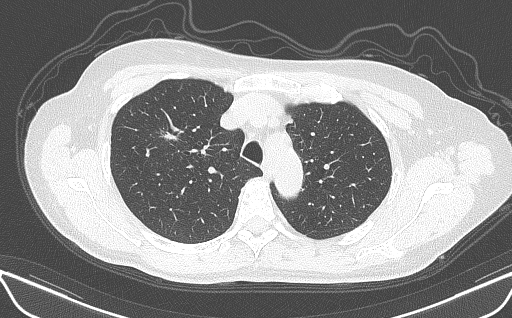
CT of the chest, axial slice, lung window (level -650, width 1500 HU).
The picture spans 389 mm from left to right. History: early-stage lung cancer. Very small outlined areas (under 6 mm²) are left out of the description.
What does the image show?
A nodule is seen within the upper right lung, with aerated lung around it; it measures about 17 by 12 mm here. In keeping with the known early-stage lung cancer.